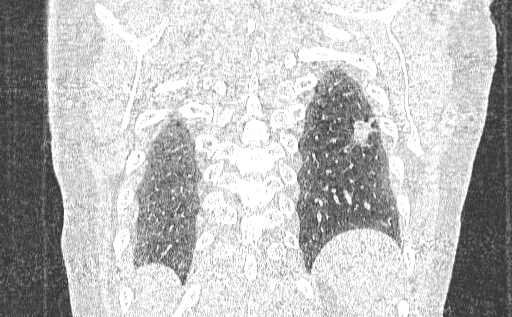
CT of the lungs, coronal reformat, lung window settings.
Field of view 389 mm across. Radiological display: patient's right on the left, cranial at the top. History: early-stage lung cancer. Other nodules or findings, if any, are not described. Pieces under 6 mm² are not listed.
{"findings": "Solid nodule within the mid left lung, with aerated lung around it, about 2.3 x 1.9 cm in this plane.", "impression": "This is the known early-stage lung cancer."}